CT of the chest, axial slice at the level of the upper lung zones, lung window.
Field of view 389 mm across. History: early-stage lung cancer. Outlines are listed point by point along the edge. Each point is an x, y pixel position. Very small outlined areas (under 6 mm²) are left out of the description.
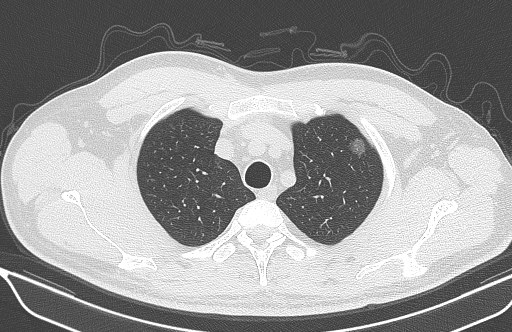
This slice shows a ground-glass nodule within the upper left lung, with aerated lung around it, toward the front, about 17 by 13 mm. Outline: 356,138 364,141 365,143 364,145 365,152 360,159 357,153 356,157 356,154 350,150 349,143 350,141. In keeping with the known early-stage lung cancer.